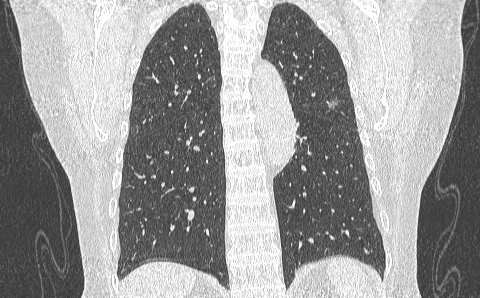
CT of the lungs, coronal reformatted image, lung window settings.
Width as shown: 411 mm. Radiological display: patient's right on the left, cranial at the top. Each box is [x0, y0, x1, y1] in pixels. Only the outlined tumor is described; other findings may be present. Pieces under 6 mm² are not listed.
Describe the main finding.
There is a nodule within the left lung, with aerated lung around it, measuring about 1.1 x 1.0 cm on this plane. Concerning for primary lung cancer.
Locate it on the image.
It lies within [328, 98, 339, 110].